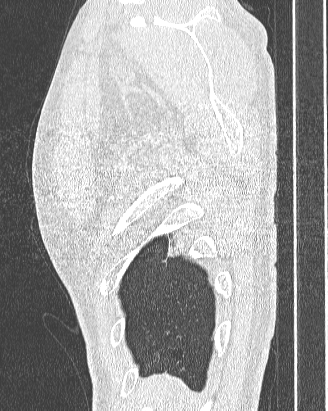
Thoracic CT, sagittal reformatted image through the right lung, lung window (level -600, width 1600 HU).
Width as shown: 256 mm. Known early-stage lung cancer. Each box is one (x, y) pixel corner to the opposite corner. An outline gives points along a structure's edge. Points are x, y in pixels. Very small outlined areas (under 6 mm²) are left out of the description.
FINDINGS: Two separate areas of tumor are outlined on this plane. The tumor lies in the lower right lung. Part 1 measures about 10 x 6 mm. Part 2 measures about 5 x 4 mm. Only the margin of the tumor lies in this plane. Part 1. Outline: 166,253 171,253 171,257 168,258 166,262 164,263 163,259. Part 2. Location on the image: (173, 253) to (176, 258).